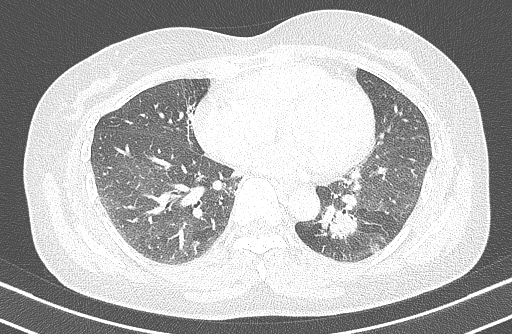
CT of the chest, axial slice, lung window (level -700, width 1500 HU).
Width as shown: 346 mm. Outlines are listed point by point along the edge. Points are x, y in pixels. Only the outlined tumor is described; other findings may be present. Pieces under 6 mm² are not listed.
On this image: A lesion is seen within the lower left lung, toward the back; it measures about 23 x 18 mm here. Its edge follows 347,212 355,213 357,216 356,230 353,231 351,234 345,235 341,238 331,236 331,233 329,232 330,220 339,214.
Summary: Concerning for primary lung cancer.